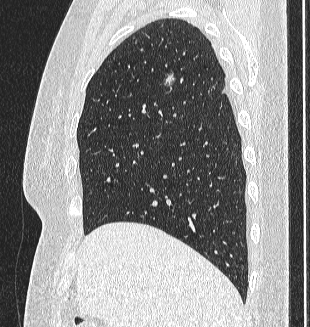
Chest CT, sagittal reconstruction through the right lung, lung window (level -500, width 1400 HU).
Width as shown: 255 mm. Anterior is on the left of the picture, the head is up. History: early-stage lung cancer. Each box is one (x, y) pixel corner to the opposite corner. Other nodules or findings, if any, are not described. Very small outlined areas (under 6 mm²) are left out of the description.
Description: Nodule in the upper right lung, surrounded by aerated lung, about 15 x 10 mm in this plane. It lies within (164, 71) to (175, 88).
Conclusion: This is the known early-stage lung cancer.